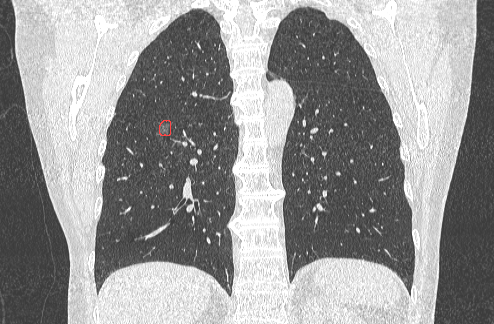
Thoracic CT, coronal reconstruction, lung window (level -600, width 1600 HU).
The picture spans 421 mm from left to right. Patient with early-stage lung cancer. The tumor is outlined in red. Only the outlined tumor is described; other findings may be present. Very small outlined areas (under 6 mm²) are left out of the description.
Description: Ground-glass nodule within the mid right lung, with aerated lung around it, about 13 by 10 mm in this plane.
Summary: In keeping with the known early-stage lung cancer.